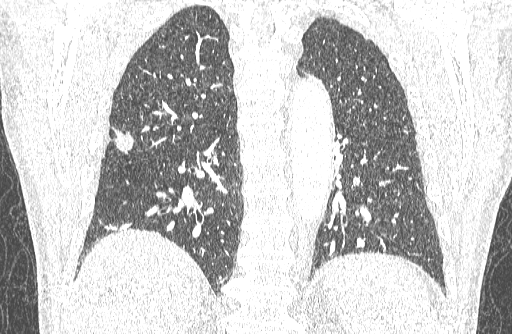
CT of the lungs, coronal reformatted image, lung window settings.
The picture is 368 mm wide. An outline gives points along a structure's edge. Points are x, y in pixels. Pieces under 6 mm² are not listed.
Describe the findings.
Solid nodule within the mid right lung, with aerated lung around it, about 21 by 16 mm in this plane. Suspicious for primary lung cancer.
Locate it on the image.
Its outline runs through (116, 129) (119, 129) (123, 134) (127, 129) (131, 129) (132, 131) (134, 148) (130, 150) (130, 153) (128, 155) (126, 155) (121, 149) (118, 149) (114, 142).